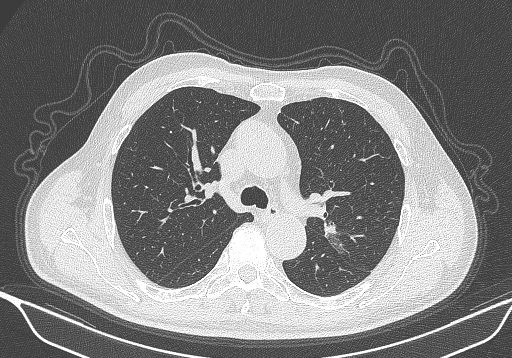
CT of the chest, axial slice, lung window (level -600, width 1600 HU).
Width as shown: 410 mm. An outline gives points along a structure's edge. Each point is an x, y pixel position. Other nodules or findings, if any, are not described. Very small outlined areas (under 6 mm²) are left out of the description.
- Findings: There is a lesion within the left lung, with aerated lung around it, posteriorly, measuring about 2.8 x 1.4 cm on this slice.
- Position: Its outline runs through 331,222 335,223 336,228 341,232 339,234 341,236 338,241 341,244 344,243 346,245 347,251 344,254 337,254 338,251 333,246 332,247 330,245 331,242 326,239 327,236 325,235 324,231.
- Impression: Concerning for primary lung cancer.